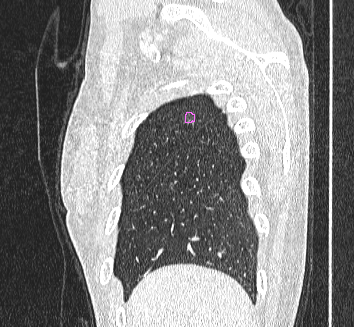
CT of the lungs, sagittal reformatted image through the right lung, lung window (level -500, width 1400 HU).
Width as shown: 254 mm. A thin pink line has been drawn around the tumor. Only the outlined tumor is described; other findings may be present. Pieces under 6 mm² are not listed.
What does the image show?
There is a nodule within the mid right lung, with aerated lung around it, measuring about 7 x 7 mm on this plane. This plane passes near the tumor's edge.